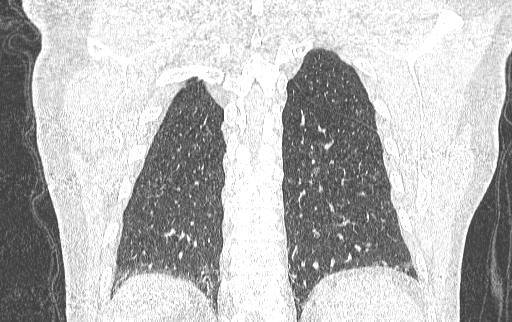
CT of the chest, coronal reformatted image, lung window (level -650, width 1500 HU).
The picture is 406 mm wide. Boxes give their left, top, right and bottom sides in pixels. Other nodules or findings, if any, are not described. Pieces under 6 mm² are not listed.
Findings: A nodule is seen within the left lung, with aerated lung around it; it measures about 10 x 8 mm here. Its bounding box is left=312, top=164, right=322, bottom=172.
Summary: Concerning for primary lung cancer.